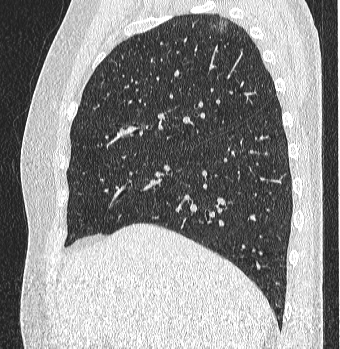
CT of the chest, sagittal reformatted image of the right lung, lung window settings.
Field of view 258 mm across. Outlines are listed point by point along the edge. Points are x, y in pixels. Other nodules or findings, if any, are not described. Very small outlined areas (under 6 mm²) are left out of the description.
There is a nodule in the upper right lung, measuring about 13 by 12 mm on this plane. Its outline runs through (222, 18) (223, 20) (227, 22) (228, 27) (221, 33) (217, 32) (216, 28) (212, 27) (212, 24) (213, 22) (215, 24) (216, 22) (220, 22). Primary lung cancer should be considered.